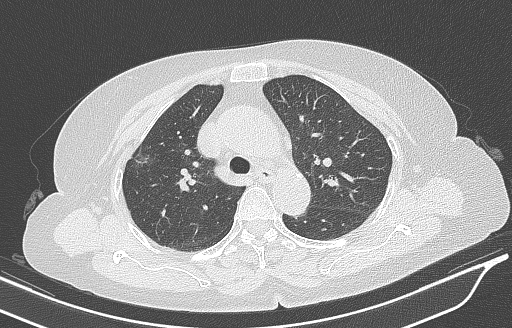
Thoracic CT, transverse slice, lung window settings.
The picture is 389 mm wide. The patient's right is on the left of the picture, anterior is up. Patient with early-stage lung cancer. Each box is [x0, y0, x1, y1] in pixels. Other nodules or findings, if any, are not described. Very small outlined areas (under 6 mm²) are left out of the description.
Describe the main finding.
A nodule is seen in the right lung, surrounded by aerated lung; it measures about 1.4 x 1.2 cm here. In keeping with the known early-stage lung cancer.
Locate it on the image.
Location on the image: [134, 154, 151, 169].